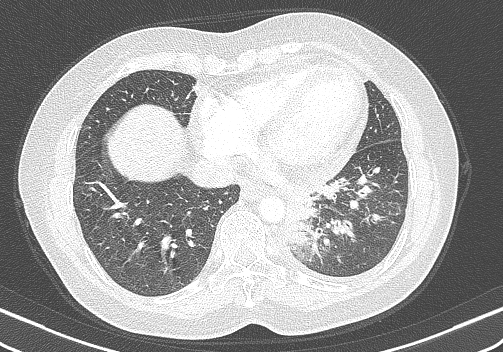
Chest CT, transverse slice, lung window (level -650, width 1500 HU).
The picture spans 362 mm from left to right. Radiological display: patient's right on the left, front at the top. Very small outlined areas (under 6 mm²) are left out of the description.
Solid mass within the lower left lung, about 3.6 x 2.5 cm in this plane. Suspicious for primary lung cancer.